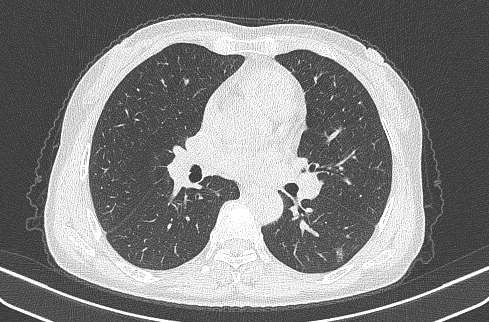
CT of the lungs, transverse slice through the mid lungs, lung window settings.
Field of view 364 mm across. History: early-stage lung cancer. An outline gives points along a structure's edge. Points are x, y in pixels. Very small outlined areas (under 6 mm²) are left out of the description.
Description: There is a nodule in the mid left lung, surrounded by aerated lung, posteriorly, measuring about 11 by 8 mm on this slice. Its outline runs through 339,248 342,248 344,251 343,255 344,259 341,262 338,261 335,253 336,250.
Summary: In keeping with the known early-stage lung cancer.